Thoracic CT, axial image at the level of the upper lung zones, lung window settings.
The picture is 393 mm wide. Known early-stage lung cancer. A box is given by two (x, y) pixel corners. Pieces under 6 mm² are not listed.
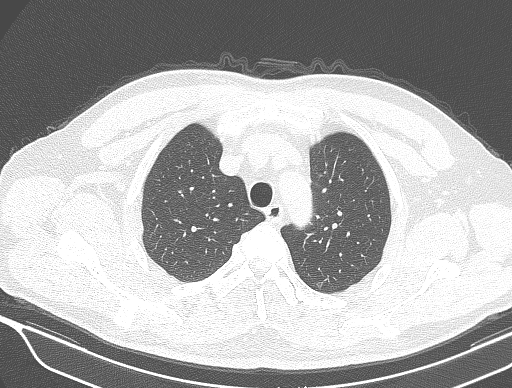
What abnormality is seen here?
There is a nodule within the upper right lung, with aerated lung around it, measuring about 4 by 3 mm on this slice. The tumor is larger on the slices above.
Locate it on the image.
It lies within (180, 190)-(182, 193).